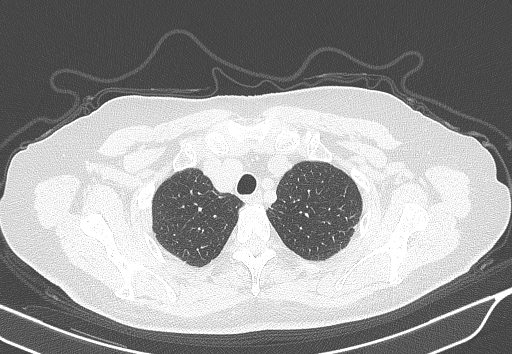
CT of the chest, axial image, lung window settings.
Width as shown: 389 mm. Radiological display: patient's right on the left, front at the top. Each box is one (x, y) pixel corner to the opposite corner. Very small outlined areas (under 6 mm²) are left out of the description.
- Findings: There is a nodule within the upper left lung, with aerated lung around it, measuring about 5 by 3 mm on this slice. This slice lies near the upper end of the tumor.
- Position: (347, 215) to (352, 219).